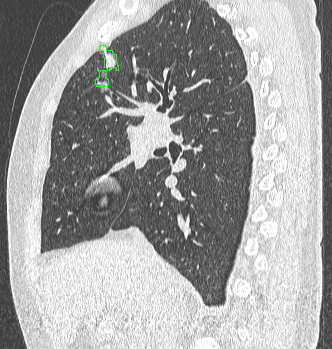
CT of the chest, sagittal reformat of the right lung, lung window (level -600, width 1600 HU).
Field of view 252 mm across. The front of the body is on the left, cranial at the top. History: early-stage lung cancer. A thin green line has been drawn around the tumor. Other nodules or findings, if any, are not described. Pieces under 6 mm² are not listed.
Findings: The outlined tumor is cut in two separate parts on this plane. The tumor lies in the upper right lung, toward the front. Part 1 measures about 22 x 12 mm. Part 2 measures about 13 x 9 mm.
Conclusion: This is the known early-stage lung cancer.